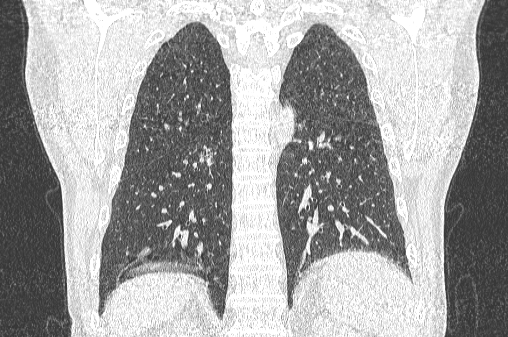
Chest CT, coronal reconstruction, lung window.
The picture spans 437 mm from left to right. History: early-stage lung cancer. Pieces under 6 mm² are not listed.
Nodule in the mid right lung, surrounded by aerated lung, about 1.9 x 1.3 cm in this plane. In keeping with the known early-stage lung cancer.